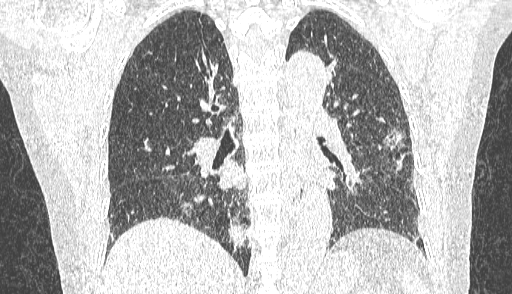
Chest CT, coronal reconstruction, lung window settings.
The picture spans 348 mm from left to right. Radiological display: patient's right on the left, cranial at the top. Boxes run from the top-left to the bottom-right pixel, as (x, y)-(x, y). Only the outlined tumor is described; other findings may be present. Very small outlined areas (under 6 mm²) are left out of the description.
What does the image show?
A nodule is seen within the mid left lung, with aerated lung around it; it measures about 31 by 17 mm here. Concerning for primary lung cancer.
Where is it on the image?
Its bounding box is (382, 116)-(405, 161).